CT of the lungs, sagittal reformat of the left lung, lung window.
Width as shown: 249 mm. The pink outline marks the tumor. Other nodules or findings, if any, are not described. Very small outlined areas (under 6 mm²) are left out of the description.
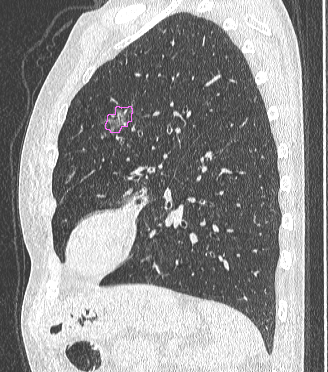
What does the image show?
Nodule in the left lung, surrounded by aerated lung, toward the front, about 2.4 x 1.6 cm in this plane. Concerning for primary lung cancer.